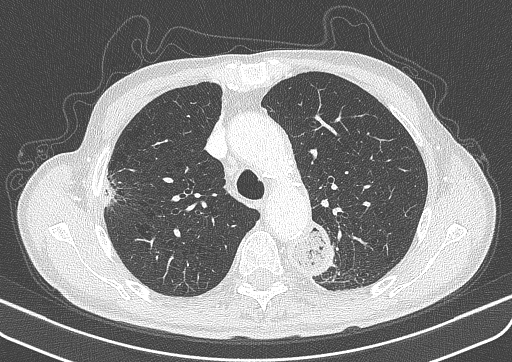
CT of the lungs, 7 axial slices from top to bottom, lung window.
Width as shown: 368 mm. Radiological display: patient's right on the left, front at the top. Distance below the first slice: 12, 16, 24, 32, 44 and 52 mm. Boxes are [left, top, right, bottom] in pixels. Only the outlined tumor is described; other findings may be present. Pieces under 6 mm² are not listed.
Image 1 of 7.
This slice shows a lesion within the right lung, about 18 by 8 mm. The tumor is larger on the slices below. Its bounding box is [106, 181, 116, 204].
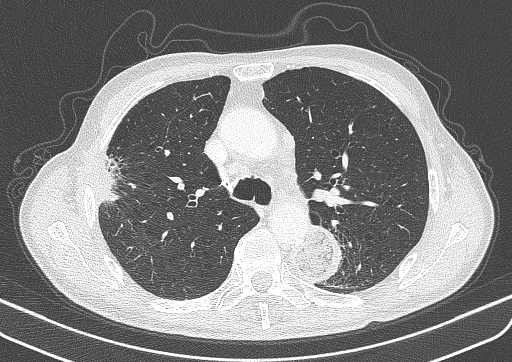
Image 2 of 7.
At this level it is about 3.5 x 2.2 cm. It lies within [99, 156, 123, 203].
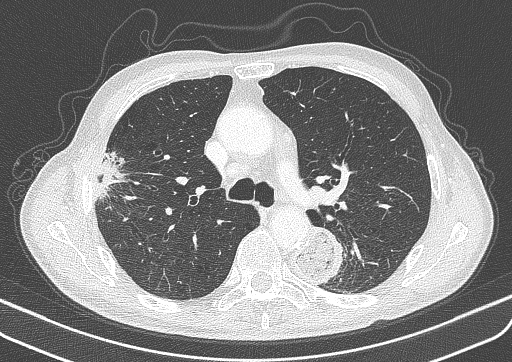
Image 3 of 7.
Mass within the mid right lung, about 39 by 20 mm in this plane. It lies within [94, 152, 125, 203].
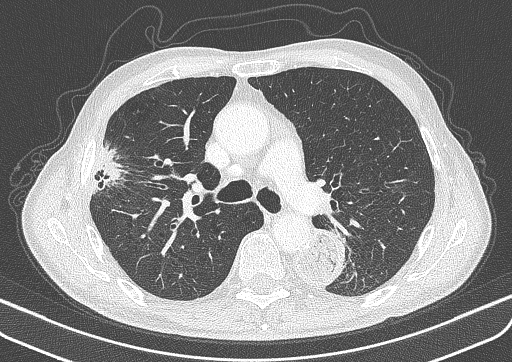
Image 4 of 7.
The mass measures about 35 x 24 mm here. It lies within [94, 146, 123, 190].
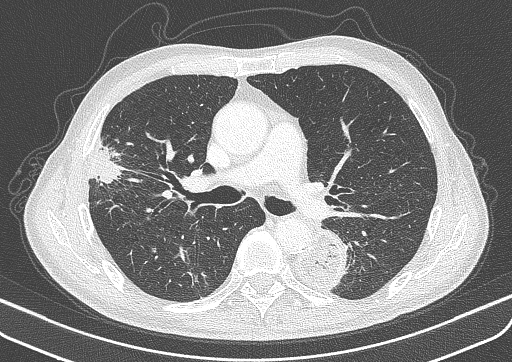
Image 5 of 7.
The lesion measures about 29 by 22 mm here. It lies within [91, 146, 120, 183].
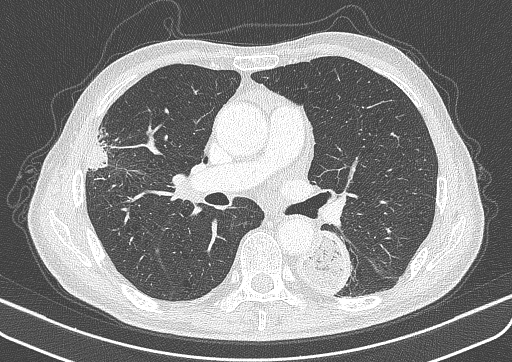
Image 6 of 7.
The lesion measures about 18 by 15 mm here. This slice lies near the lower end of the tumor. Location on the image: [89, 147, 109, 169].
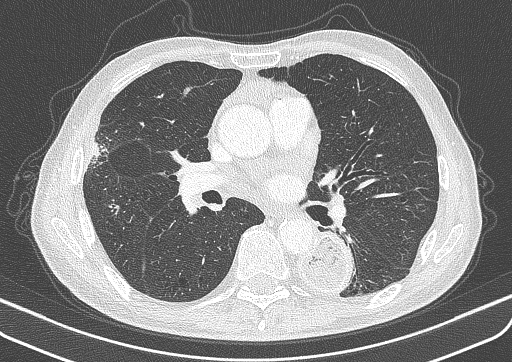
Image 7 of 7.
It measures about 15 x 8 mm on this slice. The tumor is larger on the slices above. Location on the image: [90, 143, 100, 162].
Conclusion: Mass measuring 39 by 20 mm on its widest slice and 55 mm from top to bottom, volume about 18 mL. Suspicious for primary lung cancer.